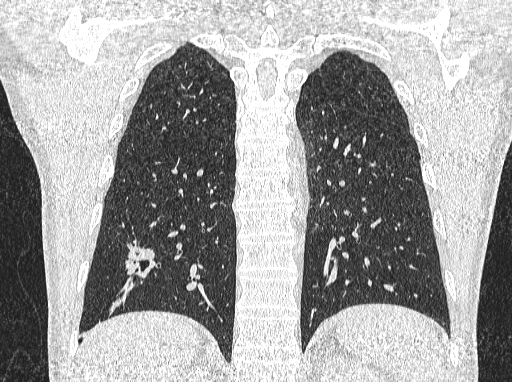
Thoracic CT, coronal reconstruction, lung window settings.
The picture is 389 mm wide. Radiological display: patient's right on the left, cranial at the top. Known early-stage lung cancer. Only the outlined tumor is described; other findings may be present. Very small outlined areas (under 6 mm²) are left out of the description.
Description: A solid mass is seen within the lower right lung, with aerated lung around it; it measures about 3.3 x 2.8 cm here.
IMPRESSION: In keeping with the known early-stage lung cancer.